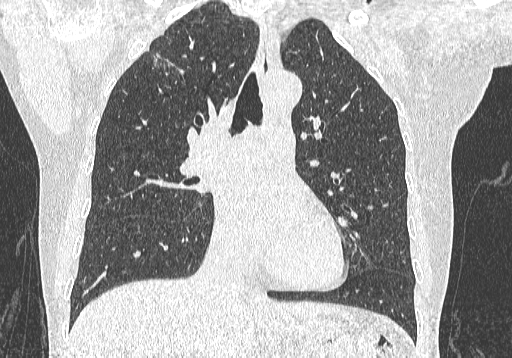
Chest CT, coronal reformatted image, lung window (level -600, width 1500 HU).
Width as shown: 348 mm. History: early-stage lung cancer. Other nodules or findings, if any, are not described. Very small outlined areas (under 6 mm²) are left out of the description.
On this image: This plane shows a nodule within the upper right lung, with aerated lung around it, about 18 by 13 mm. Only the margin of the tumor lies in this plane.